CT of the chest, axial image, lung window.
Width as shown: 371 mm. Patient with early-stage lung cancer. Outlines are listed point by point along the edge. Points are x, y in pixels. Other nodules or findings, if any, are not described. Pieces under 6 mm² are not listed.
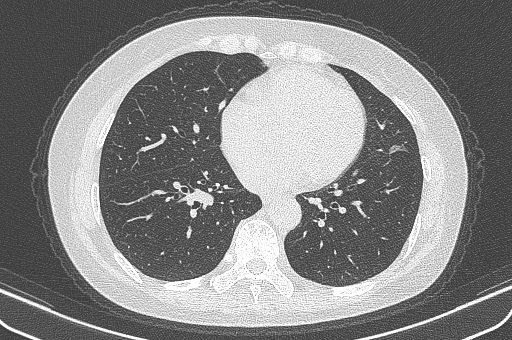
This slice shows a nodule in the left lung, surrounded by aerated lung, about 14 by 9 mm. The tumor is larger on the slices above. Outline: 402,144 404,144 404,150 394,153 397,154 397,157 394,157 393,152 388,152 387,150 388,148 394,146 400,148.